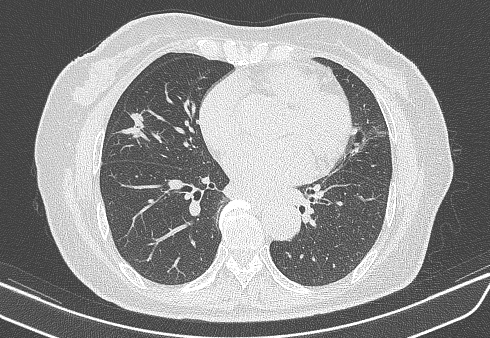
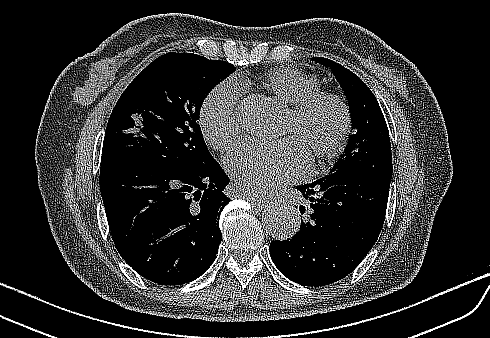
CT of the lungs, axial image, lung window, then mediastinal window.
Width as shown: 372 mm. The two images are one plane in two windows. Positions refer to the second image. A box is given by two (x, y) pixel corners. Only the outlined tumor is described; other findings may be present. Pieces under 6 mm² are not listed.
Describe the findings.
A solid nodule is seen in the right lung, surrounded by aerated lung; it measures about 22 by 17 mm here. Concerning for primary lung cancer.
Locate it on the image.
Its bounding box is (121, 112)-(146, 139).